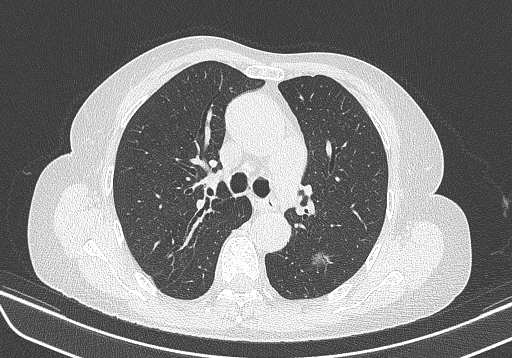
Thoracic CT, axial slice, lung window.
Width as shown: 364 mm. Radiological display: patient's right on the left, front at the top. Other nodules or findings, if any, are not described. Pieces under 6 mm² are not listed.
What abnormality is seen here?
There is a nodule in the left lung, surrounded by aerated lung, posteriorly, measuring about 16 by 12 mm on this slice. Concerning for primary lung cancer.